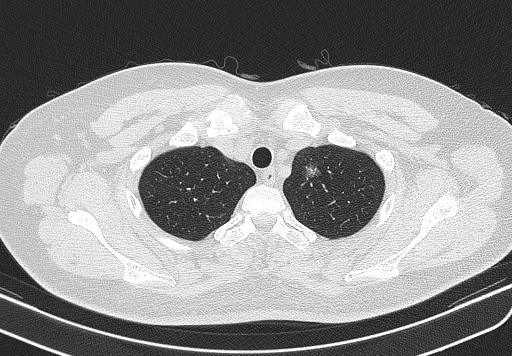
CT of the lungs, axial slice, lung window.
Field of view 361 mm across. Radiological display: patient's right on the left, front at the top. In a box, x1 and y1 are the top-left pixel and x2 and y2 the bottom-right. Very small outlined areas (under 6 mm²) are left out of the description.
Description: This slice shows a nodule in the upper left lung, about 1.4 x 1.2 cm. Its bounding box is x1=303 y1=163 x2=321 y2=179.
Impression: Concerning for primary lung cancer.